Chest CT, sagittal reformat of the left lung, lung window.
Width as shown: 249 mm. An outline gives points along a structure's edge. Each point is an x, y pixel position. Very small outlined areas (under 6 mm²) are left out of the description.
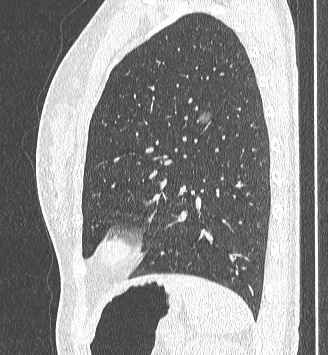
There is a nodule within the left lung, with aerated lung around it, measuring about 14 x 12 mm on this plane. Its edge follows (203, 108) (209, 109) (209, 111) (211, 112) (211, 117) (208, 119) (208, 124) (203, 124) (198, 121) (198, 117) (200, 116) (200, 111). Primary lung cancer should be considered.